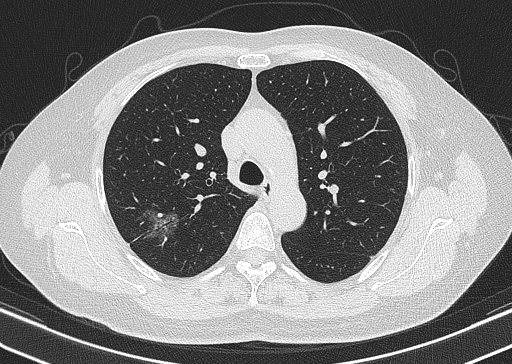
CT of the chest, transverse slice at the level of the upper lung zones, lung window (level -500, width 1400 HU).
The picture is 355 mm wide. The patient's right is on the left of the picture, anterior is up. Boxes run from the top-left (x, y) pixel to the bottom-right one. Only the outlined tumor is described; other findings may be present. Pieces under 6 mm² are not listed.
There is a lesion within the upper right lung, with aerated lung around it, toward the back, measuring about 2.5 x 2.4 cm on this slice. It lies within (144, 210) to (177, 238). Suspicious for primary lung cancer.